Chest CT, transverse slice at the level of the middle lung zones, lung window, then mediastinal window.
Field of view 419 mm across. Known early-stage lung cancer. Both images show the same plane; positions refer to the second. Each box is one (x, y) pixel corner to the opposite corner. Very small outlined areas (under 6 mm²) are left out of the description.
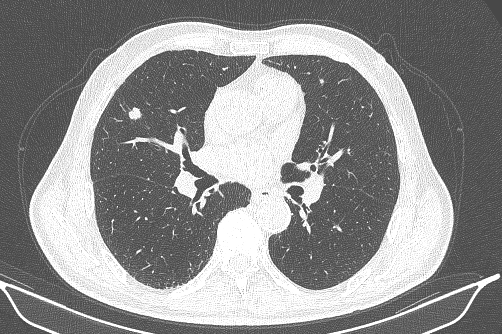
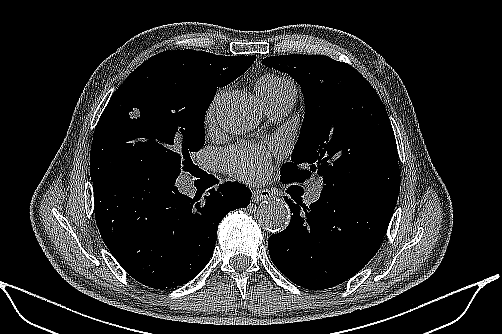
On this image: This slice shows a nodule in the mid right lung, surrounded by aerated lung, toward the front, about 1.3 x 1.2 cm. Position: (128, 107) to (142, 121).
Summary: In keeping with the known early-stage lung cancer.